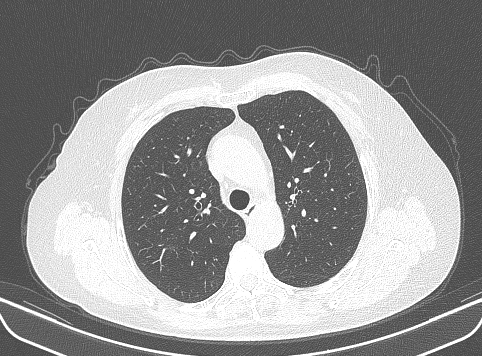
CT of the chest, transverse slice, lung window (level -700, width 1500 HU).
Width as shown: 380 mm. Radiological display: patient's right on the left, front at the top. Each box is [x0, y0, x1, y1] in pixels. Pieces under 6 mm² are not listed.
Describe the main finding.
There is a nodule within the right lung, with aerated lung around it, toward the back, measuring about 7 by 6 mm on this slice. This slice lies near the lower end of the tumor.
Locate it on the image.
Position: [167, 244, 174, 249].